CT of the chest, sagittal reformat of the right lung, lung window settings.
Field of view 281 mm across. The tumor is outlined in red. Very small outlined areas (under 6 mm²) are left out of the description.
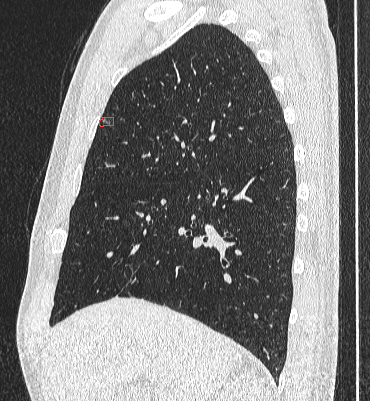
On this image: A nodule is seen within the right lung, toward the front; it measures about 11 by 8 mm here. Only the margin of the tumor lies in this plane.